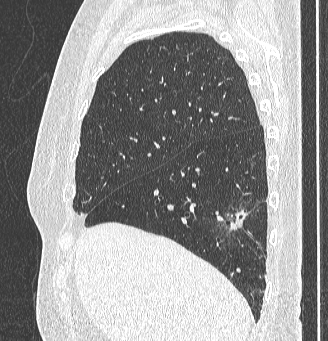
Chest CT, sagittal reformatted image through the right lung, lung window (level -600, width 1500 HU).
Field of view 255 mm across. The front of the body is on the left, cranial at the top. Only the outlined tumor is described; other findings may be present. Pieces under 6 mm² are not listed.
Description: A nodule is seen within the lower right lung, with aerated lung around it, posteriorly; it measures about 27 by 20 mm here.
Conclusion: Suspicious for primary lung cancer.